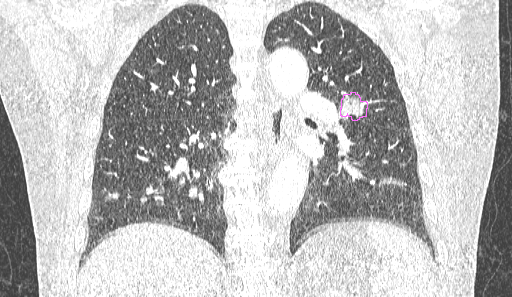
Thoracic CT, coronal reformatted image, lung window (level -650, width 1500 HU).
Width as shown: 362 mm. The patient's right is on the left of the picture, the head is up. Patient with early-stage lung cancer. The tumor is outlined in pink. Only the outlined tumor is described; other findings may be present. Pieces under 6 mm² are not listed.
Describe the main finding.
There is a solid nodule within the mid left lung, measuring about 21 by 18 mm on this plane. In keeping with the known early-stage lung cancer.